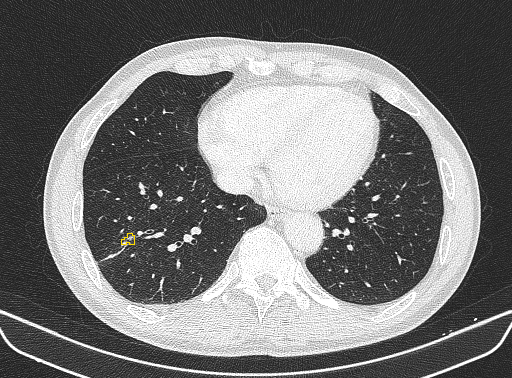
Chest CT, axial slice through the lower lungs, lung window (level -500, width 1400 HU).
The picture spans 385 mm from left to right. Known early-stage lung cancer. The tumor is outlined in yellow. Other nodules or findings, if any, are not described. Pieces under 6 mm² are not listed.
There is a nodule within the lower right lung, with aerated lung around it, toward the back, measuring about 11 x 8 mm on this slice. The tumor is larger on the slices above.